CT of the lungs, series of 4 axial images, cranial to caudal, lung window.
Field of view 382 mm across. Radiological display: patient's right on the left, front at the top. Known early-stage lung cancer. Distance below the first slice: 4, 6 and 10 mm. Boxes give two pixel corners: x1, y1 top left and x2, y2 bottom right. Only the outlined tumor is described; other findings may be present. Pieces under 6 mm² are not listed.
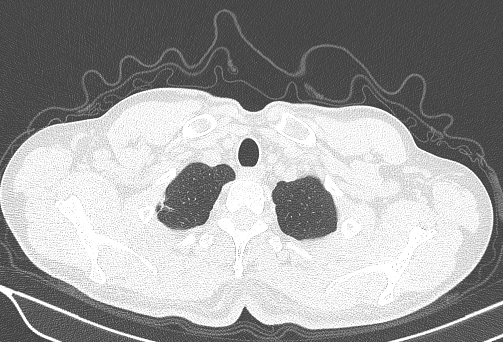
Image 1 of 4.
There is a nodule in the upper right lung, measuring about 14 x 9 mm on this slice. Location on the image: x1=161 y1=194 x2=172 y2=211.
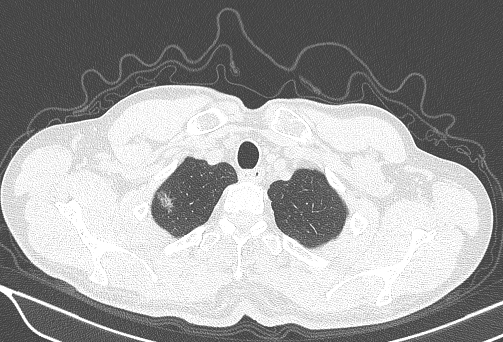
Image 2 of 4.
There is a nodule within the upper right lung, measuring about 18 by 11 mm on this slice. Location on the image: x1=157 y1=191 x2=173 y2=210.
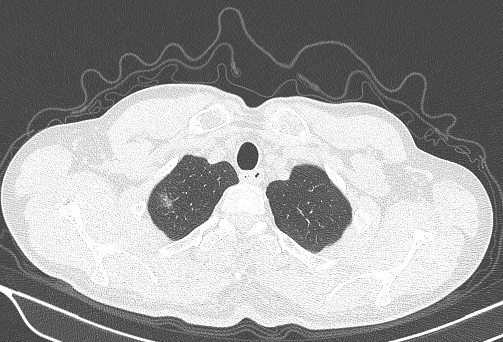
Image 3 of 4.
There is a nodule within the upper right lung, with aerated lung around it, measuring about 16 x 10 mm on this slice. Position: x1=158 y1=191 x2=172 y2=209.
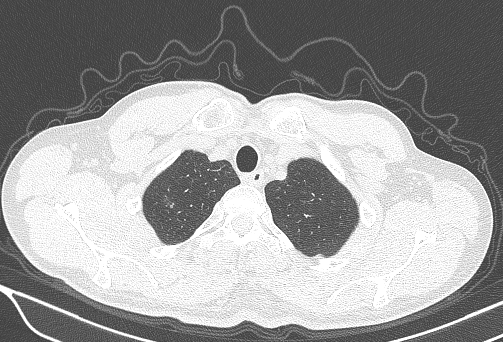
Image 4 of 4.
It measures about 10 by 7 mm on this slice. The tumor is larger on the slices above. Position: x1=162 y1=196 x2=172 y2=207.
Summary: Nodule measuring 1.8 x 1.1 cm on its widest slice and 12 mm from top to bottom, volume about 1.1 mL. This is the known early-stage lung cancer.